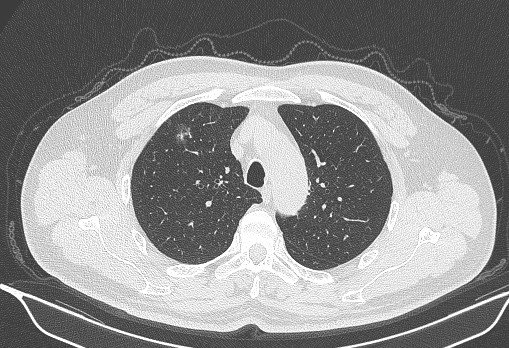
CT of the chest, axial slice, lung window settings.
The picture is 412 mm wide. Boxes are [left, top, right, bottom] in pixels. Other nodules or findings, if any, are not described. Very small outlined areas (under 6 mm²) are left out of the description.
Findings: There is a nodule in the upper right lung, surrounded by aerated lung, anteriorly, measuring about 16 by 13 mm on this slice. Its bounding box is [175, 126, 189, 144].
Summary: Concerning for primary lung cancer.